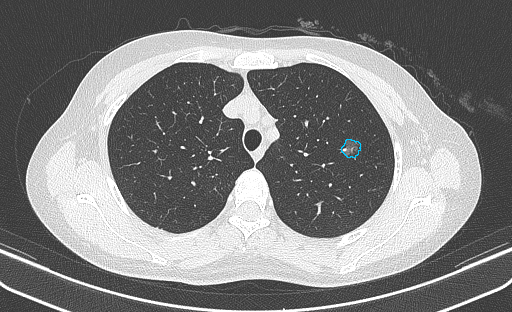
Thoracic CT, axial slice, lung window (level -600, width 1500 HU).
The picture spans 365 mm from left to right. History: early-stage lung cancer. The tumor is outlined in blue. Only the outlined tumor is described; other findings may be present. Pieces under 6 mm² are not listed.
On this image: A nodule is seen within the upper left lung, with aerated lung around it; it measures about 14 x 13 mm here.
IMPRESSION: In keeping with the known early-stage lung cancer.